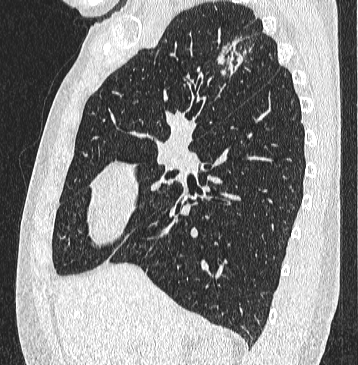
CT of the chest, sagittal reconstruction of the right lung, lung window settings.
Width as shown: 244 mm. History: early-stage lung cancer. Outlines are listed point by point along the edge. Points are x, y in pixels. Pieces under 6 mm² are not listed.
- Findings: There is a nodule in the upper right lung, measuring about 30 x 17 mm on this plane.
- Position: Its edge follows 234,37 240,38 239,47 245,45 248,52 236,61 232,55 230,60 232,63 234,62 234,68 230,69 226,75 220,75 222,66 220,64 215,66 215,63 218,62 227,41 231,43.
- Impression: In keeping with the known early-stage lung cancer.